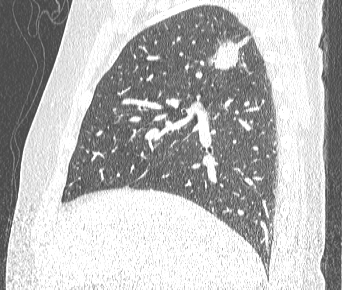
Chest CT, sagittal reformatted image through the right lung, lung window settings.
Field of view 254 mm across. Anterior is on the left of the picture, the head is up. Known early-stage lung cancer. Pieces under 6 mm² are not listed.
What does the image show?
Solid nodule in the upper right lung, surrounded by aerated lung, toward the back, about 28 x 21 mm in this plane. In keeping with the known early-stage lung cancer.